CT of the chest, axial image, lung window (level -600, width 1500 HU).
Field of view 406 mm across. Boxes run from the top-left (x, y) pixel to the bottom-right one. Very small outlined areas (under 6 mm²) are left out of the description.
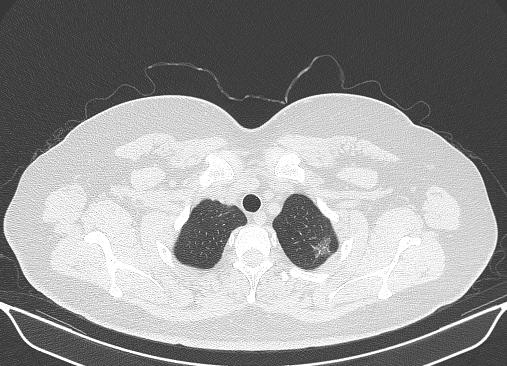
There is a nodule within the upper left lung, with aerated lung around it, measuring about 20 by 16 mm on this slice. Position: (312, 237) to (331, 257). Concerning for primary lung cancer.